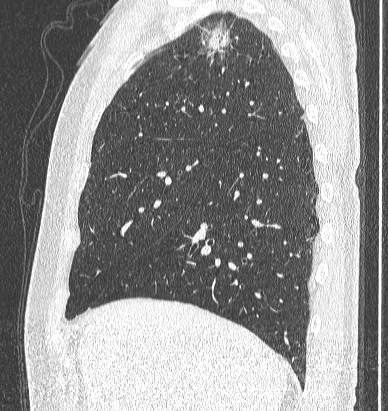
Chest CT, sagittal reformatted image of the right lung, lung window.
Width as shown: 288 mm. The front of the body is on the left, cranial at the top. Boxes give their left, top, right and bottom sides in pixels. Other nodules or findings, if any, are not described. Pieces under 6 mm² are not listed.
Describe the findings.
There is a mass within the upper right lung, with aerated lung around it, measuring about 3.4 x 3.2 cm on this plane. Suspicious for primary lung cancer.
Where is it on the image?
Its bounding box is left=197, top=18, right=234, bottom=58.